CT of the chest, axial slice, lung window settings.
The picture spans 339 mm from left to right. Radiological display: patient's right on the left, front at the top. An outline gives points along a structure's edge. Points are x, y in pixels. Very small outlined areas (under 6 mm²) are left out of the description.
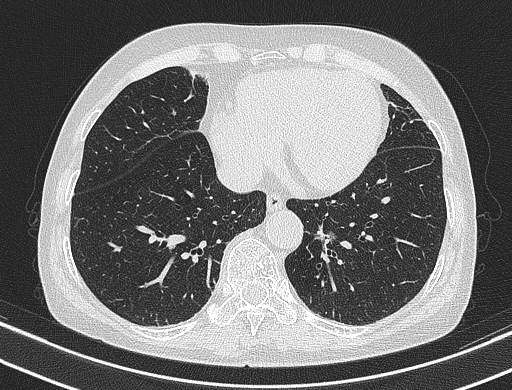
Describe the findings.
Nodule in the lower left lung, surrounded by aerated lung, about 16 x 14 mm in this plane. Primary lung cancer should be considered.
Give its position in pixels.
Outline: 322,223 323,232 331,231 334,233 335,236 337,236 337,239 335,239 331,244 321,242 319,239 315,239 315,235 318,234 317,228 319,224 321,225.